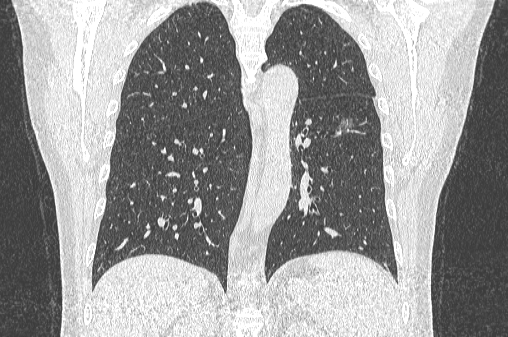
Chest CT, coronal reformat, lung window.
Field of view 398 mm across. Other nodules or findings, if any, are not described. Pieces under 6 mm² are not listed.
This plane shows a nodule within the mid left lung, with aerated lung around it, about 17 by 15 mm. Concerning for primary lung cancer.